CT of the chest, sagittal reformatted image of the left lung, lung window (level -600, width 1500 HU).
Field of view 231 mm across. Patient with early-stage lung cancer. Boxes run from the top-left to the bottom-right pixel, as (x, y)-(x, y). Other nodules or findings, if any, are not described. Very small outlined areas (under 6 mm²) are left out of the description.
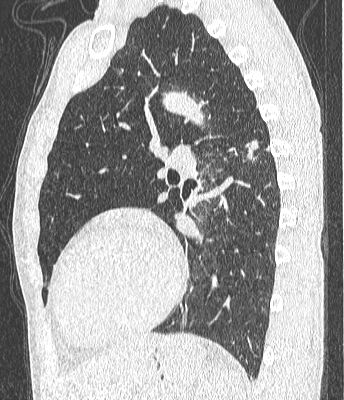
This plane shows a nodule in the mid left lung, surrounded by aerated lung, toward the back, about 14 by 10 mm. This plane passes near the tumor's edge. Its bounding box is (247, 140)-(260, 158).